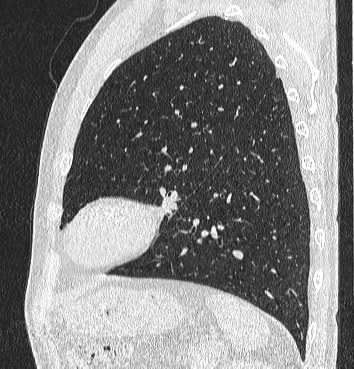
CT of the lungs, sagittal reformat of the left lung, lung window (level -500, width 1400 HU).
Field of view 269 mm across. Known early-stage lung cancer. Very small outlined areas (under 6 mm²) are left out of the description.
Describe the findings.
This plane shows a nodule within the left lung, about 20 x 16 mm. In keeping with the known early-stage lung cancer.